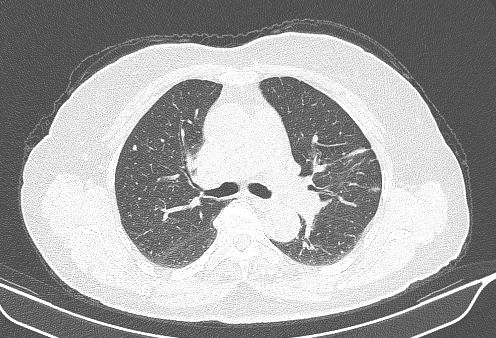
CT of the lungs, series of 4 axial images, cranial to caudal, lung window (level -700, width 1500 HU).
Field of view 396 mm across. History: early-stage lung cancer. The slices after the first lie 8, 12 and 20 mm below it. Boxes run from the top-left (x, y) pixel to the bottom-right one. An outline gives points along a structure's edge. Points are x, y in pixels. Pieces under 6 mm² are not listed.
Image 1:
The outlined tumor is cut in two separate parts on this slice. The tumor lies within the mid left lung, with aerated lung around it. Part 1 measures about 18 x 8 mm. Part 2 measures about 5 x 5 mm. This slice lies near the upper end of the tumor. Part 1. Its edge follows 362,151 365,154 363,156 361,155 358,158 356,158 352,162 352,164 349,166 347,164 349,161 349,158 355,153 359,154. Part 2. Position: (356, 164) to (361, 169).
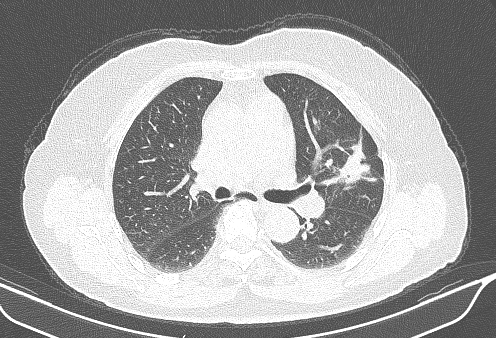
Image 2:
Solid mass in the mid left lung, surrounded by aerated lung, about 35 by 28 mm in this plane.
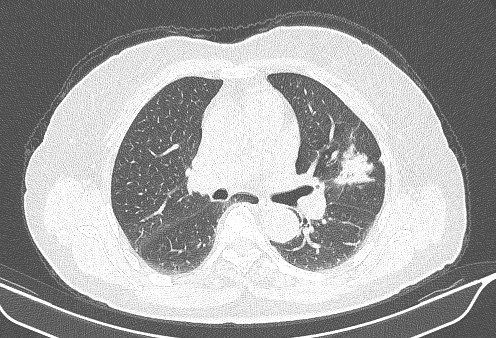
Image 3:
The solid mass measures about 3.5 x 3.1 cm here.
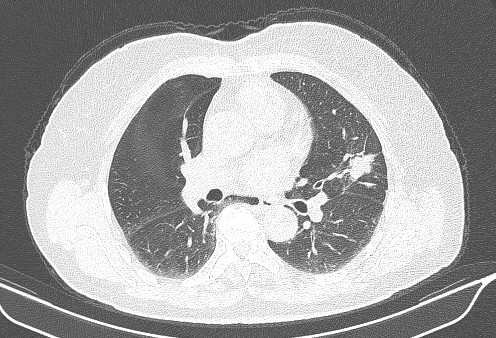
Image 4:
The solid lesion measures about 26 by 21 mm here.
Conclusion: Solid mass measuring 35 by 31 mm on its widest slice and 28 mm from top to bottom, volume about 11 mL. In keeping with the known early-stage lung cancer.